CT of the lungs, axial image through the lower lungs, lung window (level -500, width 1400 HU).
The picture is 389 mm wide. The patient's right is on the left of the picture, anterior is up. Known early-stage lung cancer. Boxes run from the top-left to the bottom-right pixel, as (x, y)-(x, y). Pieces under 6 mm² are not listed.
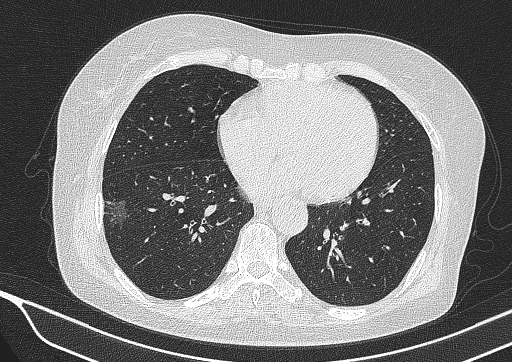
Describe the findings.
Nodule within the lower right lung, about 22 x 19 mm in this plane. In keeping with the known early-stage lung cancer.
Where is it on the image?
Location on the image: (104, 200)-(126, 224).